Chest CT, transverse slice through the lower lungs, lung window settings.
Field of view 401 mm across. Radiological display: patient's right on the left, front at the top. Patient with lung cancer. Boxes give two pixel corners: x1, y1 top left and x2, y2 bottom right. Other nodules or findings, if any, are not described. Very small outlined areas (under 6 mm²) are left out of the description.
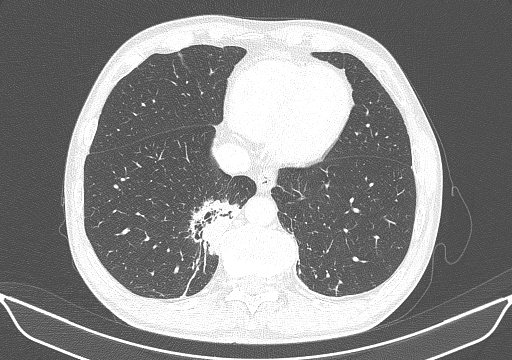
FINDINGS: Solid mass within the lower right lung, about 47 x 40 mm in this plane. Its bounding box is x1=187 y1=196 x2=241 y2=253.
Conclusion: This is the known lung cancer.